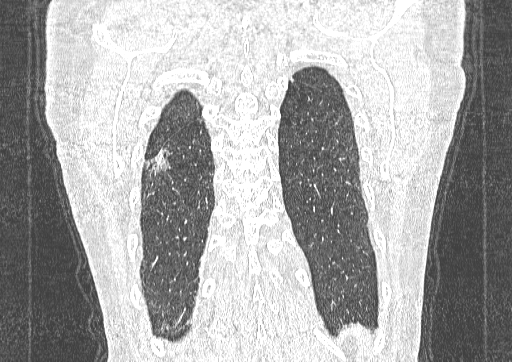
Thoracic CT, coronal reformatted image, lung window (level -650, width 1500 HU).
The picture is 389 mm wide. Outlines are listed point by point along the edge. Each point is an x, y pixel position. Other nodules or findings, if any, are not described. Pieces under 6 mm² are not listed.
Findings: A nodule is seen within the mid right lung, with aerated lung around it; it measures about 2.2 x 1.7 cm here. Outline: 160,151 168,151 168,157 166,158 168,160 167,170 161,170 159,173 156,173 155,171 154,173 152,173 150,170 148,170 148,168 145,165 145,162 148,161 152,155 158,155.
Conclusion: Suspicious for primary lung cancer.